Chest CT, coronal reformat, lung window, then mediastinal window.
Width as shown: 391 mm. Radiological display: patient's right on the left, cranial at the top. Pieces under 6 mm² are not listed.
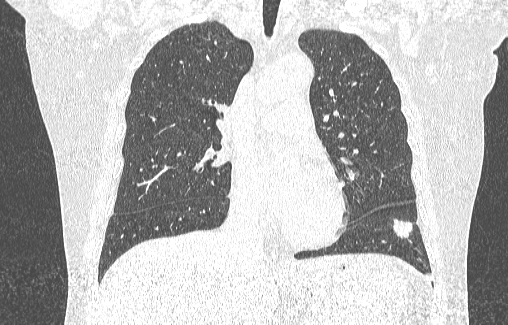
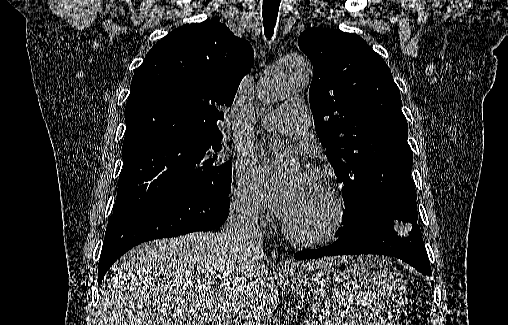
FINDINGS: Nodule within the lower left lung, with aerated lung around it, about 18 x 16 mm in this plane. It has a median density of about 30 HU.
Conclusion: Primary lung cancer should be considered.